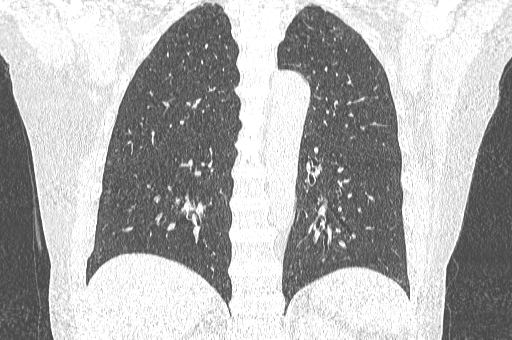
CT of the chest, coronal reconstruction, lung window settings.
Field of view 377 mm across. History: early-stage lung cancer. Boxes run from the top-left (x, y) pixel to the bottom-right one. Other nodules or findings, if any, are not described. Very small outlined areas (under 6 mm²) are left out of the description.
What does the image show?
Nodule in the upper left lung, surrounded by aerated lung, about 6 by 5 mm in this plane. Only the margin of the tumor lies in this plane.
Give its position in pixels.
It lies within (341, 33) to (346, 40).